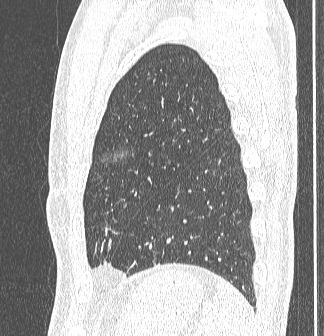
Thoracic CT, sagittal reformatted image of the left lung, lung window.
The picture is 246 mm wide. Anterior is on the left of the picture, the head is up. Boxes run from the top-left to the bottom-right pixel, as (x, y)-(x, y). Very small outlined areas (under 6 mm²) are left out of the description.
On this image: A nodule is seen in the mid left lung, surrounded by aerated lung; it measures about 25 by 17 mm here. It lies within (102, 145)-(134, 165).
IMPRESSION: Primary lung cancer should be considered.